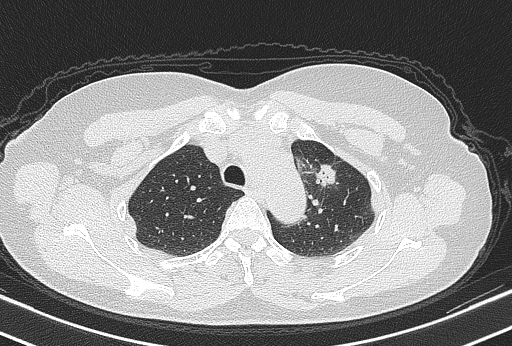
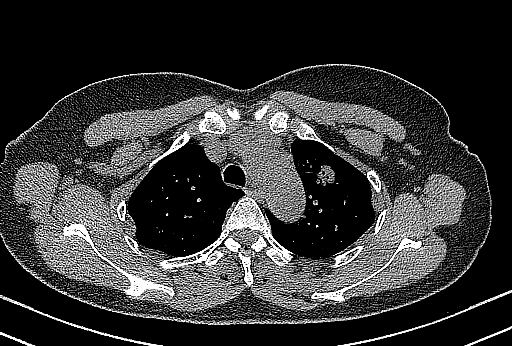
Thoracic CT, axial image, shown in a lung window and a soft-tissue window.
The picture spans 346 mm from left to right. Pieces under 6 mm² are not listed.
FINDINGS: Solid nodule in the upper left lung, surrounded by aerated lung, about 1.8 x 1.6 cm in this plane.
Conclusion: Concerning for primary lung cancer.